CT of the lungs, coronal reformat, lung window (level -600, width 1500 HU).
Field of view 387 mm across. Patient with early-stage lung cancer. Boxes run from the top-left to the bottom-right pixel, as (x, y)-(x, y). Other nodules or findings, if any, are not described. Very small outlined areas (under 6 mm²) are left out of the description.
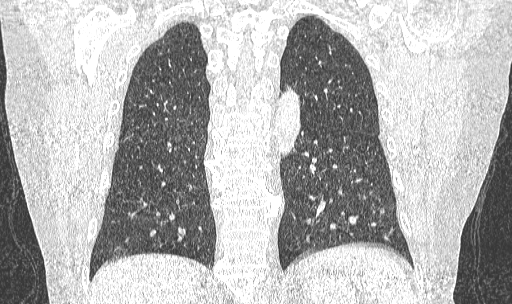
A nodule is seen within the lower left lung, with aerated lung around it; it measures about 13 by 9 mm here. Location on the image: (372, 206)-(387, 217). In keeping with the known early-stage lung cancer.